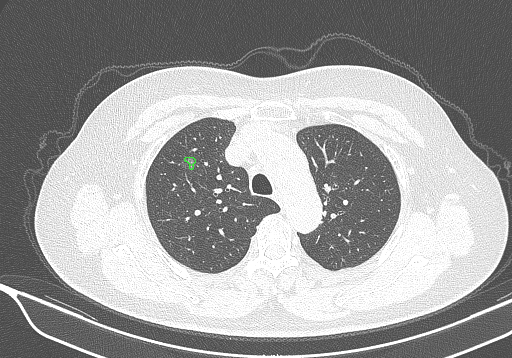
Thoracic CT, axial slice, lung window (level -700, width 1500 HU).
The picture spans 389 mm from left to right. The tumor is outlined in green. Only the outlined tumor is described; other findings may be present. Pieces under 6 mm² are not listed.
There is a nodule within the upper right lung, with aerated lung around it, anteriorly, measuring about 9 x 6 mm on this slice. The tumor is larger on the slices above.